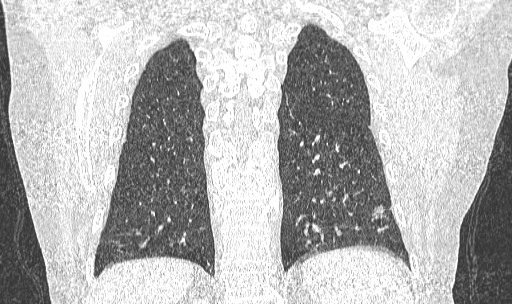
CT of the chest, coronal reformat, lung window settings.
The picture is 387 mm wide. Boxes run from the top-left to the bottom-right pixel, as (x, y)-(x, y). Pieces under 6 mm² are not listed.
{"findings": "There is a nodule in the lower left lung, surrounded by aerated lung, measuring about 14 x 12 mm on this plane.", "position": "It lies within (371, 204)-(387, 219).", "impression": "Primary lung cancer should be considered."}